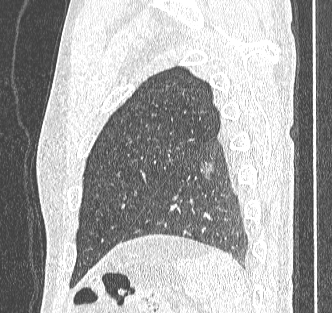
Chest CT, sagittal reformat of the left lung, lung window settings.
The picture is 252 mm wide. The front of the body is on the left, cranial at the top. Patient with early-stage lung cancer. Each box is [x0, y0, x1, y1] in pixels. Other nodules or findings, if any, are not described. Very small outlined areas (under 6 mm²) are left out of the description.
Findings: Nodule in the left lung, surrounded by aerated lung, posteriorly, about 1.5 x 1.1 cm in this plane. Location on the image: [198, 159, 213, 177].
Summary: In keeping with the known early-stage lung cancer.